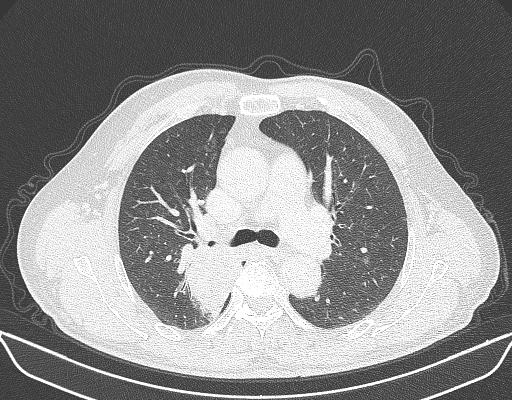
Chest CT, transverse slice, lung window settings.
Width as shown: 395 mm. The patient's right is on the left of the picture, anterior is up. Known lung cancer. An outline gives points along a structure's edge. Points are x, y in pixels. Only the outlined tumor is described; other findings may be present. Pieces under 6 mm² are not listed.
There is a solid mass within the right lung, toward the back, measuring about 54 x 46 mm on this slice. Outline: 220,247 229,248 232,251 235,255 240,271 235,281 230,286 225,301 222,303 219,310 212,314 206,312 186,290 186,284 181,273 181,262 183,254 187,250 215,250. This is the known lung cancer.